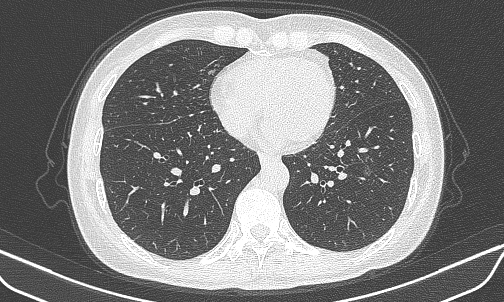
CT of the lungs, axial image through the lower lungs, lung window.
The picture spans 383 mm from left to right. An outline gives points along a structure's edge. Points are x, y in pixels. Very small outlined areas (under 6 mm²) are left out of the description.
Nodule within the lower left lung, with aerated lung around it, about 11 x 8 mm in this plane. The tumor is larger on the slices above. Outline: (363, 165) (365, 165) (371, 170) (370, 172) (372, 175) (370, 177) (366, 178) (364, 176) (367, 172) (361, 168).